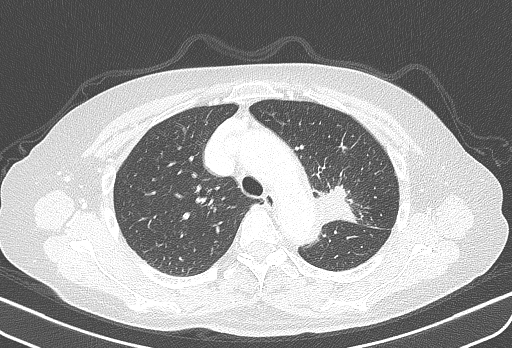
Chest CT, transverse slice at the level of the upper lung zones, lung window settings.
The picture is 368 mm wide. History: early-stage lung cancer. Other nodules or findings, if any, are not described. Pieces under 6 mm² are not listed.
FINDINGS: There is a solid mass in the upper left lung, measuring about 31 x 30 mm on this slice.
IMPRESSION: In keeping with the known early-stage lung cancer.